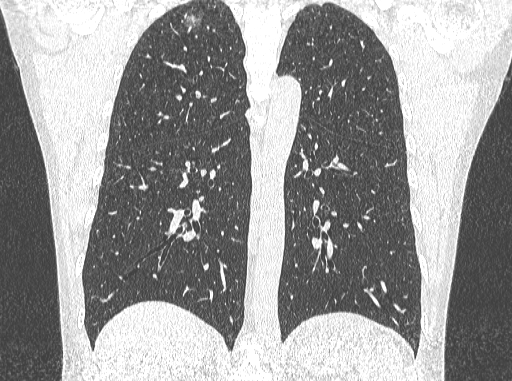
Thoracic CT, coronal reconstruction, lung window.
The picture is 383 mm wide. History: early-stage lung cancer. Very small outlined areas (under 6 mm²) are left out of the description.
On this image: A nodule is seen within the upper right lung, with aerated lung around it; it measures about 18 by 15 mm here.
Impression: In keeping with the known early-stage lung cancer.